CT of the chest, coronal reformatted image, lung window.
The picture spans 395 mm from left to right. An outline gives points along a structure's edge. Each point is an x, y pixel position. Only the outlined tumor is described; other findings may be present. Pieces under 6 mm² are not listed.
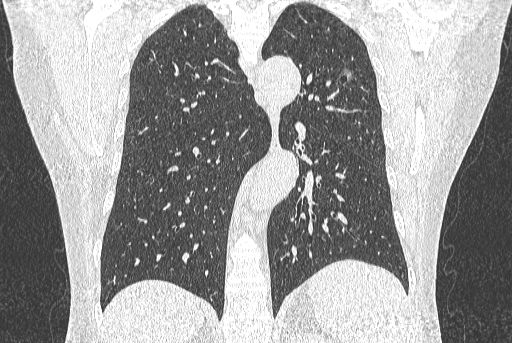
On this image: There is a nodule in the upper left lung, surrounded by aerated lung, measuring about 17 x 12 mm on this plane. Its outline runs through 345,67 350,67 352,70 353,73 352,78 349,83 344,83 343,81 342,83 337,83 337,76 341,72 341,69 344,69.
Impression: Suspicious for primary lung cancer.